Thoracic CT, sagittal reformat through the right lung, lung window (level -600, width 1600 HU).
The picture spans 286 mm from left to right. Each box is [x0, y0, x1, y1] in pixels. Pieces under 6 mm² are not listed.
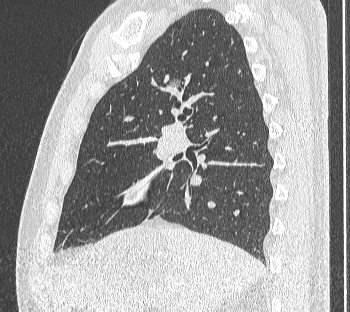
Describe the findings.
A nodule is seen within the right lung; it measures about 11 x 10 mm here. Concerning for primary lung cancer.
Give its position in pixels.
Location on the image: [169, 77, 179, 88].